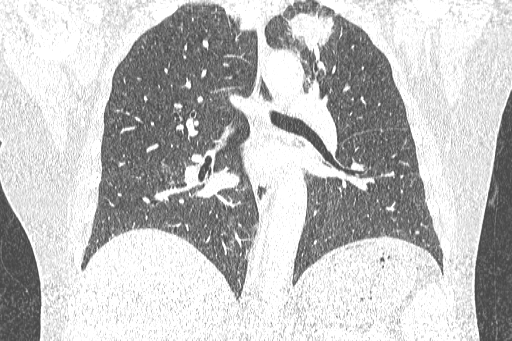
CT of the lungs, coronal reconstruction, lung window.
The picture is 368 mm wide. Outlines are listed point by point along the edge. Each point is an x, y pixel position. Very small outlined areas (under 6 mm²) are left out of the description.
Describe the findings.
There is a solid mass in the upper left lung, measuring about 34 by 33 mm on this plane. Primary lung cancer should be considered.
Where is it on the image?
Its edge follows 298,10 315,10 318,14 324,11 334,17 335,21 331,26 331,34 325,44 321,46 317,52 312,52 308,45 302,44 298,41 290,30 289,19 293,16 295,11.